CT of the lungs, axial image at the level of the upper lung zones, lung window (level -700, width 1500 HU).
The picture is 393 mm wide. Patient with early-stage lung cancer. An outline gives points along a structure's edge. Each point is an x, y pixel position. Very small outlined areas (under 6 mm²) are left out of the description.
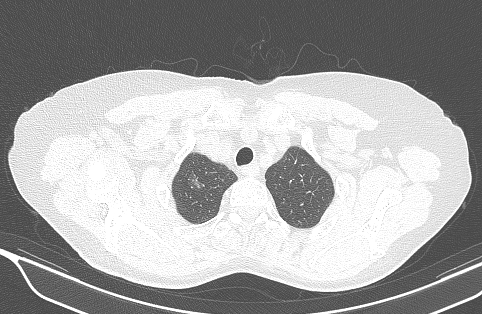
- Findings: This slice shows a ground-glass nodule in the upper right lung, surrounded by aerated lung, about 18 x 12 mm.
- Position: Its outline runs through 191,172 194,173 200,182 204,183 205,186 203,189 197,191 189,186 188,175.
- Impression: This is the known early-stage lung cancer.